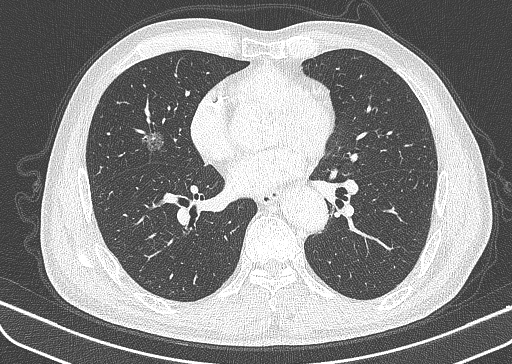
CT of the lungs, transverse slice, lung window (level -600, width 1500 HU).
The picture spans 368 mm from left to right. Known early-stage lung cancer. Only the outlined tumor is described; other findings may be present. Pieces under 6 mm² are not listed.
There is a nodule within the right lung, with aerated lung around it, measuring about 1.8 x 1.7 cm on this slice. In keeping with the known early-stage lung cancer.